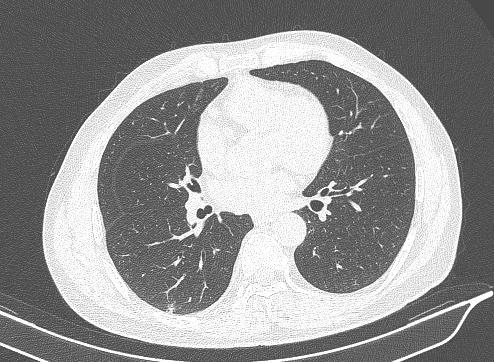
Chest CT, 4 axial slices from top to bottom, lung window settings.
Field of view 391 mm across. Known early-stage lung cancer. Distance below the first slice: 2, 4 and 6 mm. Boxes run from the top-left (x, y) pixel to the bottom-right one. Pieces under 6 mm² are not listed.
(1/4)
A nodule is seen in the right lung, posteriorly; it measures about 8 by 7 mm here. Location on the image: (165, 304) to (174, 312).
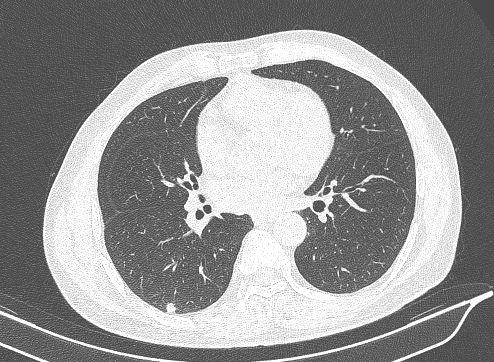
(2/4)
The solid nodule measures about 1.1 x 1.0 cm here. Location on the image: (165, 302) to (176, 313).
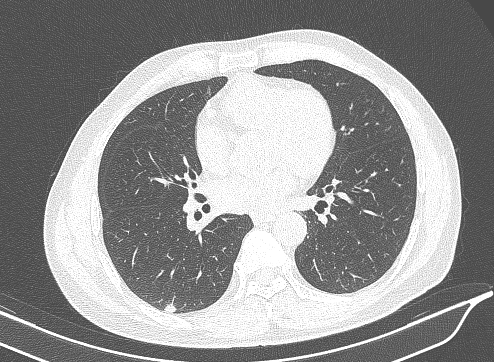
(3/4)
It measures about 11 x 8 mm on this slice. Its bounding box is (163, 304) to (176, 312).
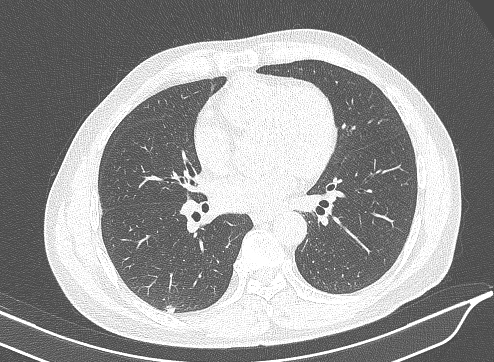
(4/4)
It measures about 9 x 7 mm on this slice. Position: (164, 305) to (174, 312).
Summary: The solid nodule measures 1.1 x 1.0 cm at its widest and spans 11 mm craniocaudally. In keeping with the known early-stage lung cancer.